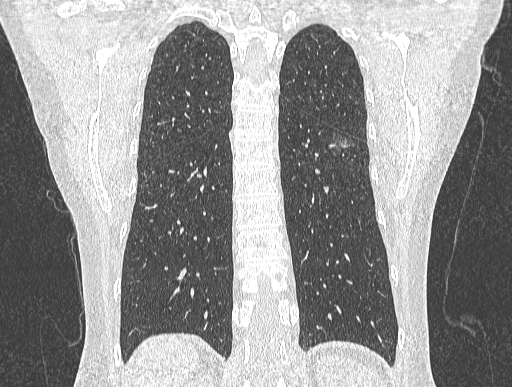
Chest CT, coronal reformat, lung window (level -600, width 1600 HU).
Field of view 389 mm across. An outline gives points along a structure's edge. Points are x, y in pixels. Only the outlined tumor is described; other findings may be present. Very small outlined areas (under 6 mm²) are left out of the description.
{"findings": "This plane shows a nodule in the mid left lung, surrounded by aerated lung, about 23 x 14 mm.", "position": "Its edge follows 333,133 345,134 347,139 351,140 351,145 354,147 355,152 350,153 347,157 343,156 342,150 336,149 333,144.", "impression": "Primary lung cancer should be considered."}